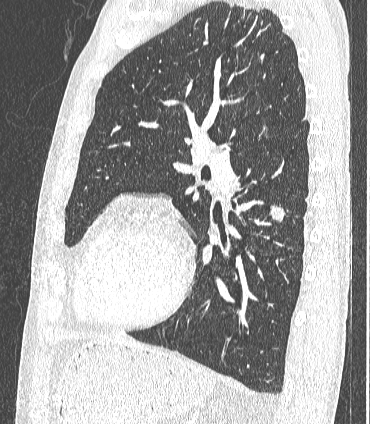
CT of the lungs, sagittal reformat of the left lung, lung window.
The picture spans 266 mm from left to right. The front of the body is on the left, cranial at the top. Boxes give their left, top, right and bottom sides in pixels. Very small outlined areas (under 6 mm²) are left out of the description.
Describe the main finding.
A nodule is seen in the mid left lung, surrounded by aerated lung, toward the back; it measures about 16 x 13 mm here. Suspicious for primary lung cancer.
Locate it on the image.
Location on the image: left=269, top=203, right=285, bottom=220.